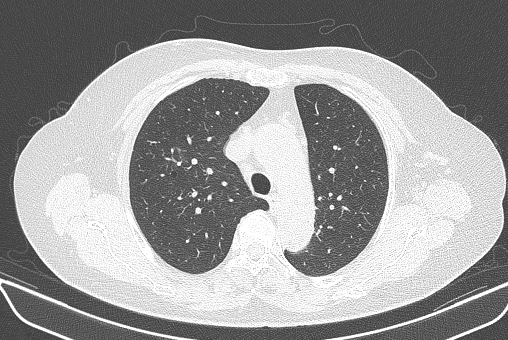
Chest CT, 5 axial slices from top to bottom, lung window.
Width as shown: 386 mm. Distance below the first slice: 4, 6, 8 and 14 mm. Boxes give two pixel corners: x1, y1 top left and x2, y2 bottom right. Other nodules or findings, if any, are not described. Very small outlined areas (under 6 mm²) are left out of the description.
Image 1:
This slice shows a nodule within the upper right lung, with aerated lung around it, about 17 by 13 mm. Location on the image: x1=172 y1=147 x2=188 y2=165.
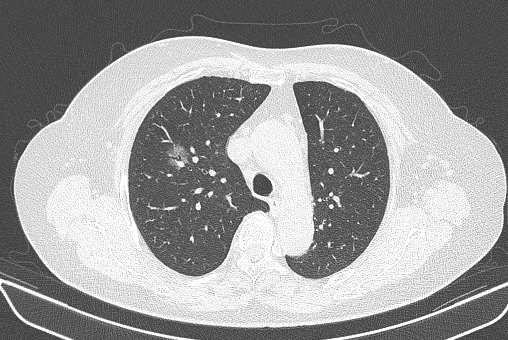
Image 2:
It measures about 22 by 18 mm on this slice. Its bounding box is x1=166 y1=145 x2=191 y2=171.
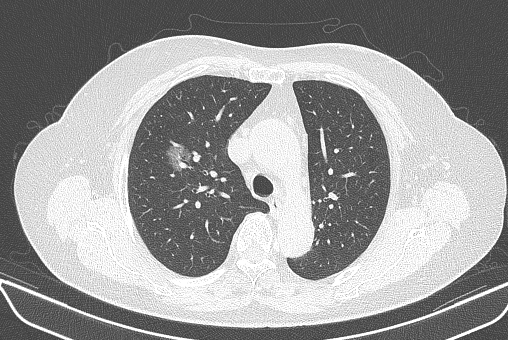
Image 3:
The nodule measures about 24 x 20 mm here. Position: x1=167 y1=143 x2=194 y2=172.
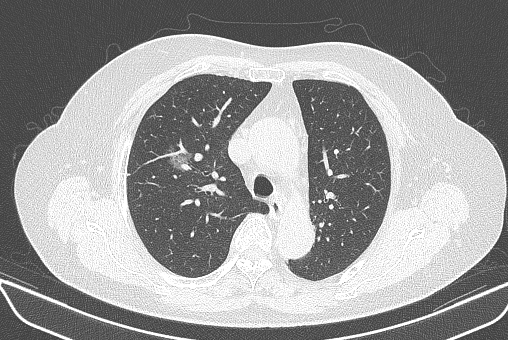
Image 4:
At this level it is about 24 by 18 mm. Its bounding box is x1=168 y1=146 x2=194 y2=172.
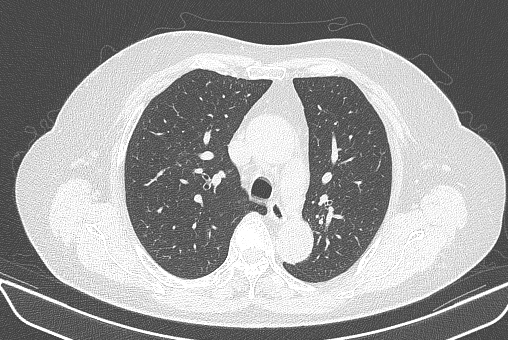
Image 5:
At this level it is about 13 by 11 mm. The tumor is larger on the slices above. Location on the image: x1=176 y1=152 x2=189 y2=165.
Summary: The nodule measures 24 by 20 mm at its widest and spans 19 mm craniocaudally. Suspicious for primary lung cancer.